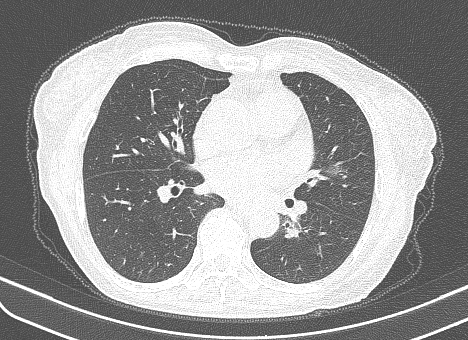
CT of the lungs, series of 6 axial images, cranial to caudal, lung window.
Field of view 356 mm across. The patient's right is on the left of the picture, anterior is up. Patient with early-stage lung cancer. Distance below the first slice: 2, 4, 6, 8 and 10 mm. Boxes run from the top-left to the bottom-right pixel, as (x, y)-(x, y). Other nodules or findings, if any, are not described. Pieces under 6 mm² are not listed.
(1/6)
A nodule is seen in the mid left lung, surrounded by aerated lung; it measures about 1.5 x 1.1 cm here. Its bounding box is (327, 165)-(346, 177).
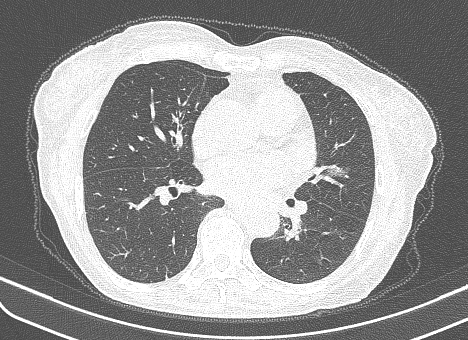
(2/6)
A nodule is seen in the mid left lung; it measures about 2.3 x 1.2 cm here. Location on the image: (323, 165)-(352, 180).
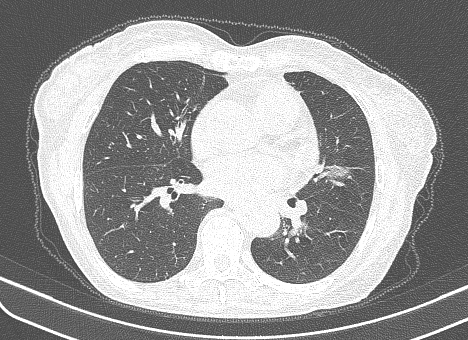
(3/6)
The nodule measures about 2.6 x 1.3 cm here. Its bounding box is (321, 164)-(354, 180).
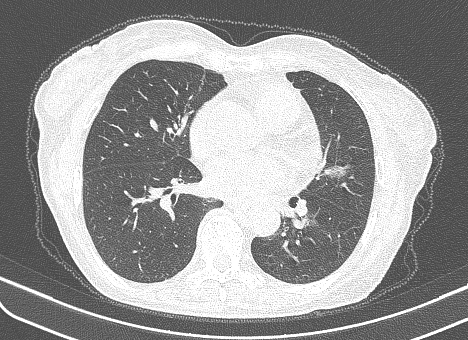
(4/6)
There is a nodule within the mid left lung, with aerated lung around it, measuring about 2.3 x 1.1 cm on this slice. Its bounding box is (322, 165)-(351, 178).
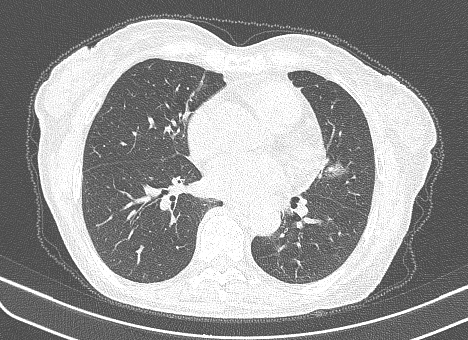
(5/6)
Nodule in the left lung, surrounded by aerated lung, about 20 by 12 mm in this plane. Its bounding box is (325, 163)-(348, 178).
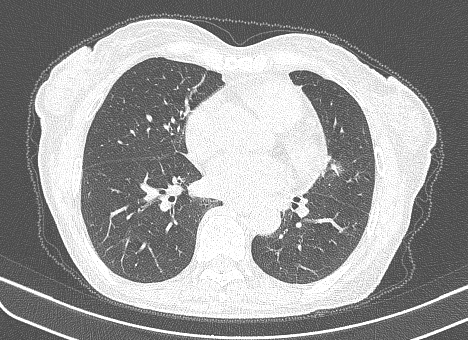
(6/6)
The nodule measures about 1.5 x 1.1 cm here. It lies within (331, 161)-(343, 178).
Impression: The nodule measures 26 x 13 mm at its widest and spans 17 mm craniocaudally. This is the known early-stage lung cancer.